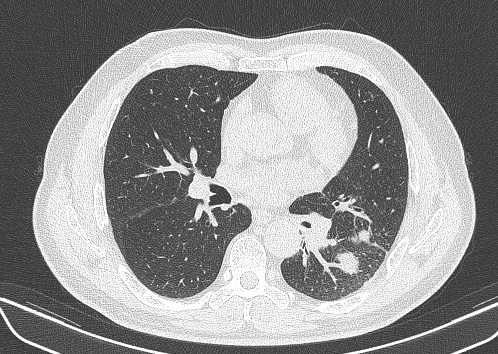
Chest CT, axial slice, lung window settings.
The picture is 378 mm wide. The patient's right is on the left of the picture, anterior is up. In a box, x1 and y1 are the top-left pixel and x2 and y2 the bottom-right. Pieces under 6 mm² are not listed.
On this image: Four separate areas of tumor are outlined on this slice. The tumor lies in the mid left lung, surrounded by aerated lung, posteriorly. Part 1 measures about 2.6 x 1.9 cm. Part 2 measures about 17 by 11 mm. Part 3 measures about 12 by 12 mm. Part 4 measures about 11 x 11 mm. The tumor is larger on the slices above. Part 1. Its bounding box is x1=335 y1=248 x2=363 y2=277. Part 2. Position: x1=353 y1=230 x2=374 y2=242. Part 3. It lies within x1=319 y1=234 x2=333 y2=247. Part 4. Location on the image: x1=320 y1=218 x2=332 y2=231.